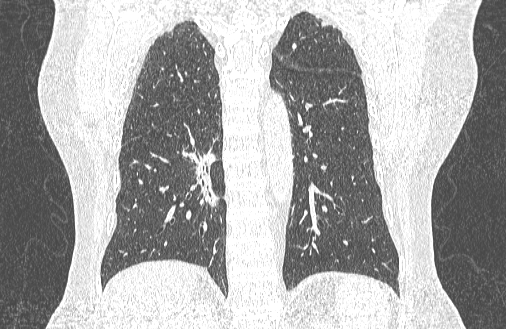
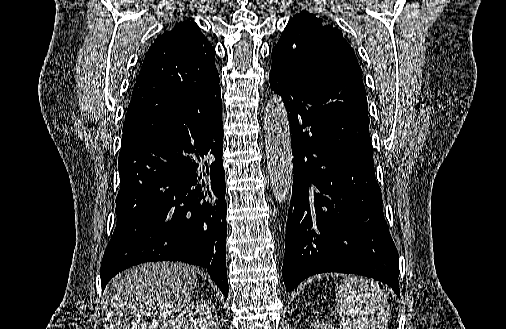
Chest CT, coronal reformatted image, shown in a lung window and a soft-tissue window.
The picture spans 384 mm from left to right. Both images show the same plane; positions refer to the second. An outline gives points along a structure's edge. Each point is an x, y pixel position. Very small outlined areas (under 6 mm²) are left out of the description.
Solid mass in the right lung, about 46 x 27 mm in this plane. Outline: 210,149 214,157 210,187 219,200 213,206 203,208 200,204 201,187 192,190 192,184 196,184 197,180 195,162 190,157 193,154 197,157 201,154 204,157. Primary lung cancer should be considered.